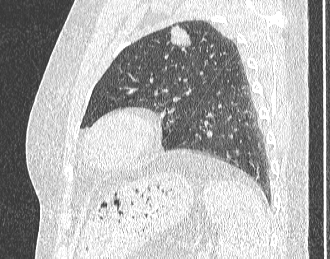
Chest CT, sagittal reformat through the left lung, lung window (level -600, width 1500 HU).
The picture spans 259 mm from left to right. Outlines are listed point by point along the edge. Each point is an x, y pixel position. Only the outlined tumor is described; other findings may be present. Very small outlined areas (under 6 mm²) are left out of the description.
On this image: Solid nodule in the upper left lung, about 2.2 x 1.7 cm in this plane. Its outline runs through (175, 24) (180, 24) (180, 26) (182, 28) (186, 29) (189, 37) (191, 38) (191, 44) (189, 47) (182, 46) (180, 47) (175, 46) (174, 44) (171, 44) (170, 29).
IMPRESSION: Suspicious for primary lung cancer.